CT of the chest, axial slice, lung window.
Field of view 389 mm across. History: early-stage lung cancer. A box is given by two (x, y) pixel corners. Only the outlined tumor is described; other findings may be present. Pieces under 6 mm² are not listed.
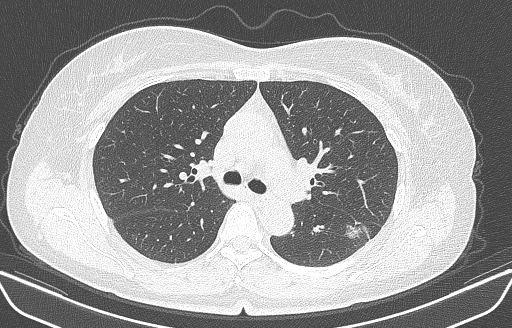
- Findings: There is a nodule in the left lung, surrounded by aerated lung, toward the back, measuring about 1.5 x 1.4 cm on this slice.
- Position: Its bounding box is (345, 225)-(362, 240).
- Impression: In keeping with the known early-stage lung cancer.